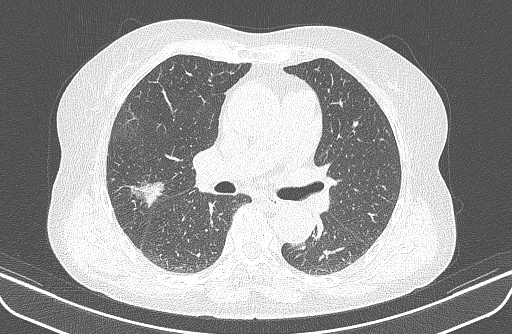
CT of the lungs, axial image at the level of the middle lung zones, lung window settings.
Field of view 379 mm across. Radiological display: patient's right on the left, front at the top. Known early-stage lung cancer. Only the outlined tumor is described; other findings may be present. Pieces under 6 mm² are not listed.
There is a nodule within the mid right lung, with aerated lung around it, measuring about 2.8 x 2.3 cm on this slice. In keeping with the known early-stage lung cancer.